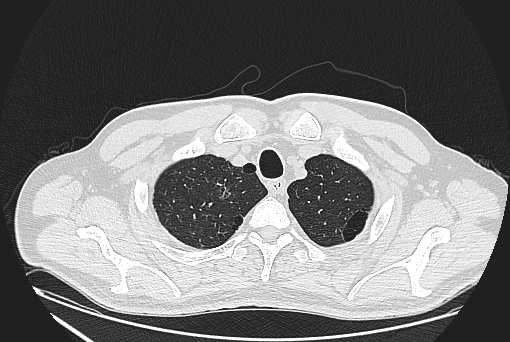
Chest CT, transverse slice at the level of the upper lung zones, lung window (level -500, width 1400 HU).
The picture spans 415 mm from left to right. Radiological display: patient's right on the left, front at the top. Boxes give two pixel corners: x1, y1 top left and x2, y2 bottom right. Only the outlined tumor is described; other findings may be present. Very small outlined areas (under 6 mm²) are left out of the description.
Nodule in the upper right lung, surrounded by aerated lung, about 12 by 11 mm in this plane. Position: x1=218 y1=186 x2=230 y2=198. Suspicious for primary lung cancer.